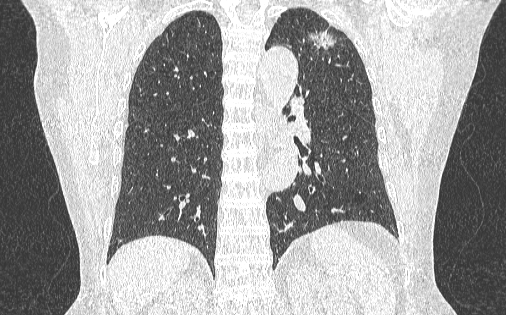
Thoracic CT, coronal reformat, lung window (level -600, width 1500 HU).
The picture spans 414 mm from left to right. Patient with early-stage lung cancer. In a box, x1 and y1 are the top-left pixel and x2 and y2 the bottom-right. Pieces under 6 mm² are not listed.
Findings: There is a nodule in the upper left lung, surrounded by aerated lung, measuring about 27 by 22 mm on this plane. Location on the image: x1=305 y1=27 x2=335 y2=52.
Conclusion: In keeping with the known early-stage lung cancer.